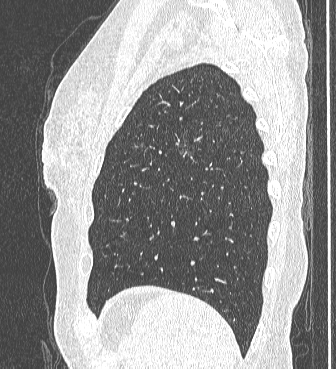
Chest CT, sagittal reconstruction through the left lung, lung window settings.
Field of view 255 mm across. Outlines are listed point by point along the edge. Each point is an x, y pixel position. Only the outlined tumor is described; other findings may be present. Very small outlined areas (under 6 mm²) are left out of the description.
{"findings": "There is a pure ground-glass nodule within the mid left lung, with aerated lung around it, measuring about 15 by 14 mm on this plane.", "position": "Its edge follows 183,140 189,141 189,148 192,150 192,156 188,157 186,154 185,157 180,157 179,143.", "impression": "Concerning for primary lung cancer."}